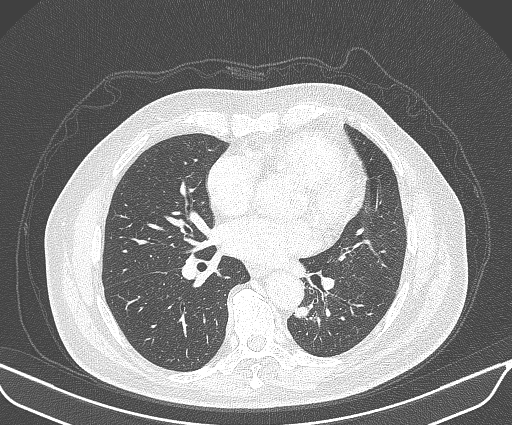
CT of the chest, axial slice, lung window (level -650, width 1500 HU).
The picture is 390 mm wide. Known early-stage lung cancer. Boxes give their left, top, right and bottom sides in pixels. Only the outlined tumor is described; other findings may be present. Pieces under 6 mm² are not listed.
- Findings: This slice shows a lesion within the mid left lung, toward the back, about 1.4 x 1.1 cm. The tumor is larger on the slices above.
- Position: Its bounding box is left=294, top=306, right=311, bottom=320.